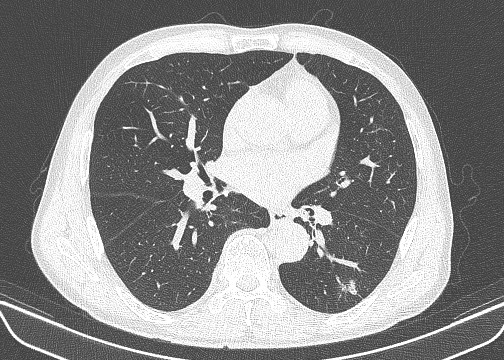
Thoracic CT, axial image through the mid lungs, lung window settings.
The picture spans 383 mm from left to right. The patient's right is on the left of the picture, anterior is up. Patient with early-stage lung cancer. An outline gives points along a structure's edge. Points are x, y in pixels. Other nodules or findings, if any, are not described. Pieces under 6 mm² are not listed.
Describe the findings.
A nodule is seen in the mid left lung, surrounded by aerated lung, posteriorly; it measures about 16 x 13 mm here. This is the known early-stage lung cancer.
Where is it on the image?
Outline: 351,280 355,281 354,286 354,289 356,291 355,295 352,295 349,290 345,294 343,291 346,288 340,285 342,281 345,281 349,284.